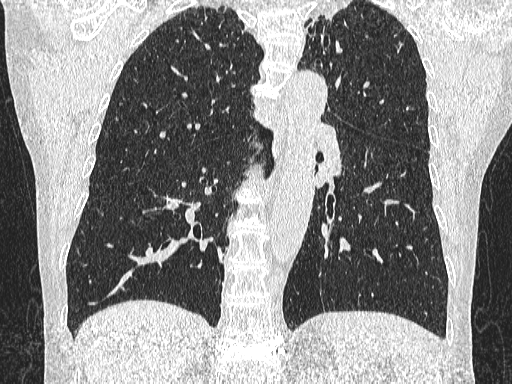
CT of the lungs, coronal reformat, lung window (level -500, width 1400 HU).
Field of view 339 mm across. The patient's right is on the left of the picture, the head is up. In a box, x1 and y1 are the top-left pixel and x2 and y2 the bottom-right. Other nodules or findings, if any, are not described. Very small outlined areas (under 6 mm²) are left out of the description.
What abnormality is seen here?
There is a nodule within the lower left lung, measuring about 10 by 8 mm on this plane. This plane passes near the tumor's edge.
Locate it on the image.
Position: x1=323 y1=237 x2=333 y2=248.